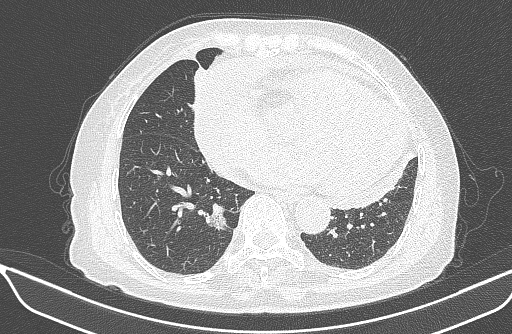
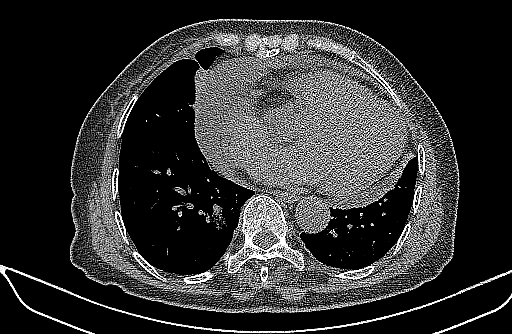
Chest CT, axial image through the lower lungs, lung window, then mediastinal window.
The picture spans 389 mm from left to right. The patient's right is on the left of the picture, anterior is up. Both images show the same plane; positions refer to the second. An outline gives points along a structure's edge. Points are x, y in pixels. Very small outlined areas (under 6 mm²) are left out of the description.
A solid nodule is seen in the lower right lung, posteriorly; it measures about 22 x 17 mm here. Outline: (215, 204) (224, 208) (224, 218) (227, 226) (225, 230) (223, 231) (214, 227) (213, 225) (212, 226) (209, 225) (206, 222) (207, 214) (212, 213) (214, 211) (212, 207). Concerning for primary lung cancer.